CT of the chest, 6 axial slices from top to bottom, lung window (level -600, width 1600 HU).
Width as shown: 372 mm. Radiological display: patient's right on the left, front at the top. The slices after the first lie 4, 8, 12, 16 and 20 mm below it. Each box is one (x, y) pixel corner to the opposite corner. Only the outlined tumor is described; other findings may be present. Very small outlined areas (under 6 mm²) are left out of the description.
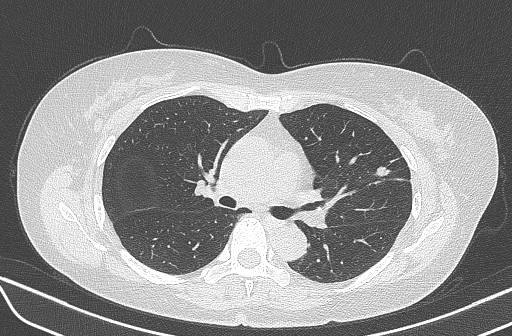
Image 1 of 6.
There is a lesion in the mid left lung, surrounded by aerated lung, measuring about 1.3 x 1.1 cm on this slice. This slice lies near the upper end of the tumor. Position: (374, 166) to (390, 178).
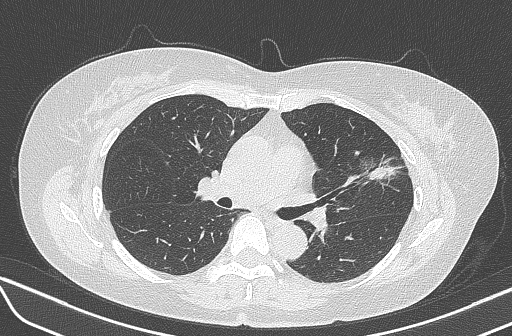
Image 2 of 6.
It measures about 21 x 17 mm on this slice.
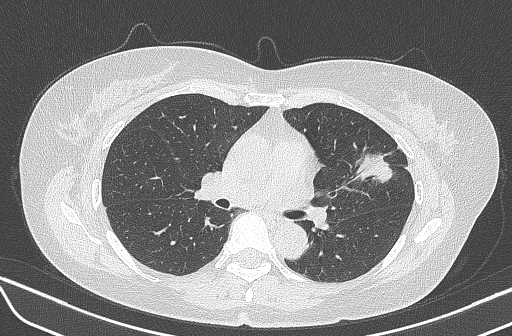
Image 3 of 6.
The solid lesion measures about 27 by 24 mm here.
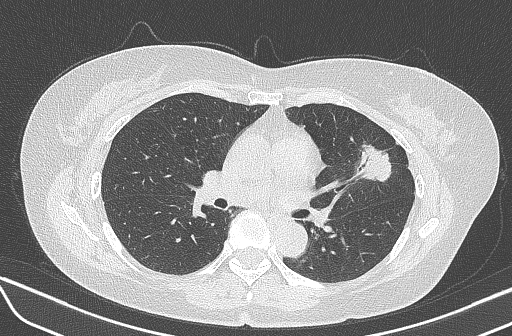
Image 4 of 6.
At this level it is about 32 by 30 mm.
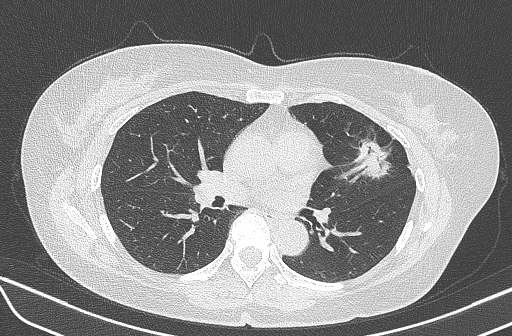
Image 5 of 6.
The solid mass measures about 32 x 31 mm here.
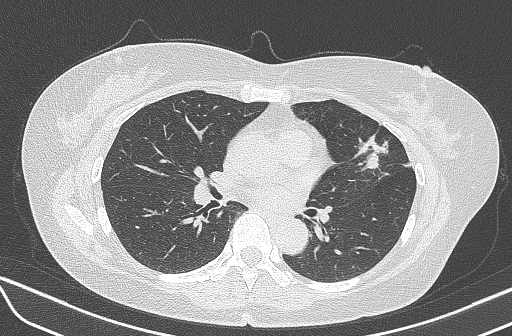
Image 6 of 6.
The solid lesion measures about 28 by 21 mm here.
Summary: The solid mass measures 3.2 x 3.0 cm at its widest and spans 28 mm craniocaudally. Concerning for primary lung cancer.